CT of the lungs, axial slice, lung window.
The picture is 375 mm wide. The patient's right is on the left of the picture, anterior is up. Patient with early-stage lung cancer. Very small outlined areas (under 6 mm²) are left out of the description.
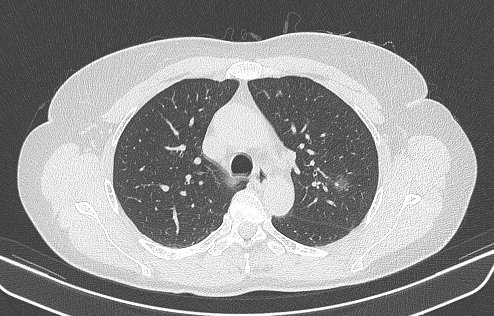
FINDINGS: There is a nodule in the left lung, surrounded by aerated lung, measuring about 1.7 x 1.4 cm on this slice.
IMPRESSION: This is the known early-stage lung cancer.